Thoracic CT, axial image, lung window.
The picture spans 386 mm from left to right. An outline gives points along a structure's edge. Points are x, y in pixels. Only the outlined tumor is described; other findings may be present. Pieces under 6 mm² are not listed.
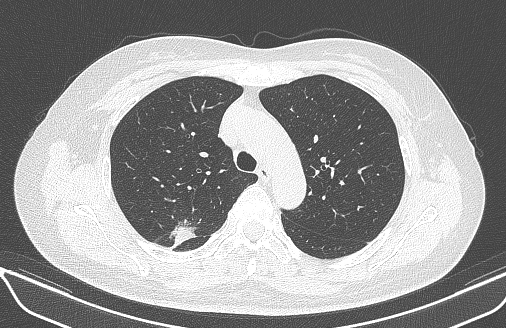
On this image: A solid lesion is seen in the upper right lung, surrounded by aerated lung, toward the back; it measures about 2.4 x 1.8 cm here. Outline: 183,220 187,222 193,221 198,225 195,232 196,234 199,235 198,239 188,237 181,242 177,243 175,242 173,238 169,236 175,226.
Conclusion: Suspicious for primary lung cancer.